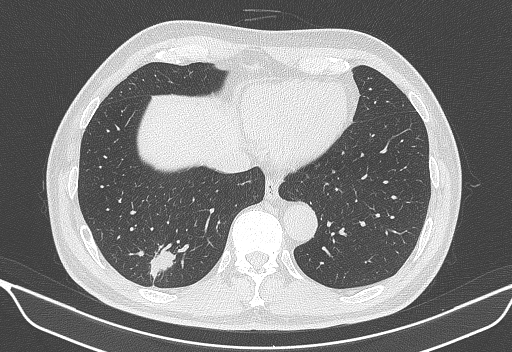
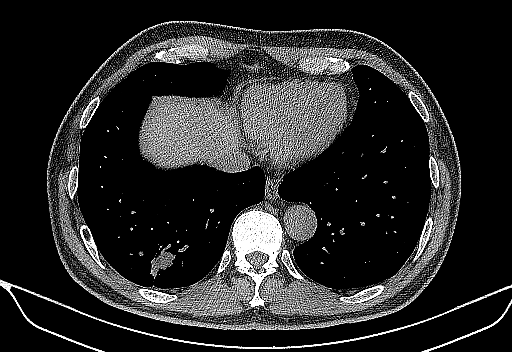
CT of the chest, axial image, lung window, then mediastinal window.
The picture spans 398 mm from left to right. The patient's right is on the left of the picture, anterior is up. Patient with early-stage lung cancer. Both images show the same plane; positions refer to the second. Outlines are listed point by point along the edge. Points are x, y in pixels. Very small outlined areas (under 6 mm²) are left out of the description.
On this image: A solid nodule is seen in the lower right lung, surrounded by aerated lung, posteriorly; it measures about 25 x 17 mm here. Its edge follows 163,250 169,251 175,257 170,267 165,272 159,271 155,279 153,278 150,272 151,261 156,255 159,254.
IMPRESSION: This is the known early-stage lung cancer.